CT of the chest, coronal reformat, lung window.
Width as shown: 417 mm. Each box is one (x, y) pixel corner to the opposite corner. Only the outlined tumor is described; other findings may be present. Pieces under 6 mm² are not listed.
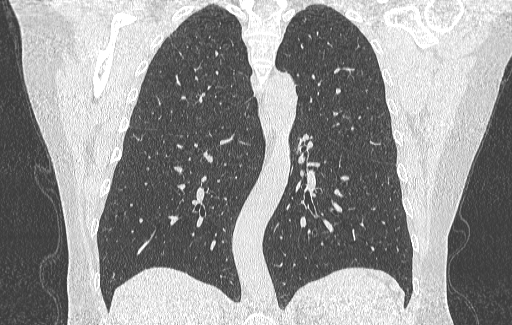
- Findings: There is a lesion in the upper right lung, surrounded by aerated lung, measuring about 8 by 6 mm on this plane. This plane passes near the tumor's edge.
- Position: (181, 32) to (189, 37).